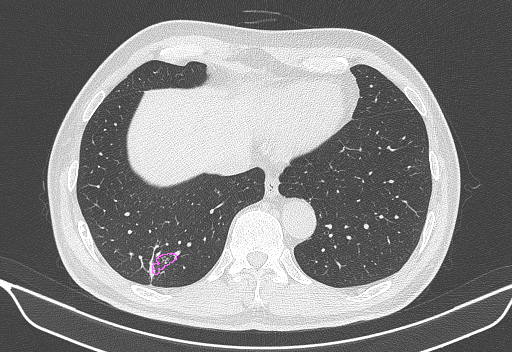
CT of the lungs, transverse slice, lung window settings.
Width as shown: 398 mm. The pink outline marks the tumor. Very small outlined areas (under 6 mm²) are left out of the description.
Description: This slice shows a nodule within the lower right lung, toward the back, about 2.2 x 1.0 cm. This slice lies near the lower end of the tumor.